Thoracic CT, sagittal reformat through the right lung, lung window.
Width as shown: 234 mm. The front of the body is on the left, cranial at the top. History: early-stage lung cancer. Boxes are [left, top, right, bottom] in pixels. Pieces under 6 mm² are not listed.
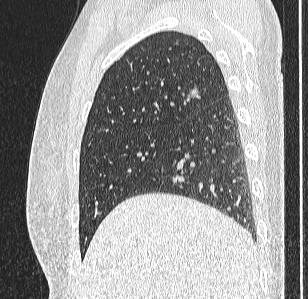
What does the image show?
This plane shows a nodule within the mid right lung, with aerated lung around it, posteriorly, about 14 x 10 mm. This is the known early-stage lung cancer.
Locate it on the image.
Location on the image: [187, 86, 200, 102].